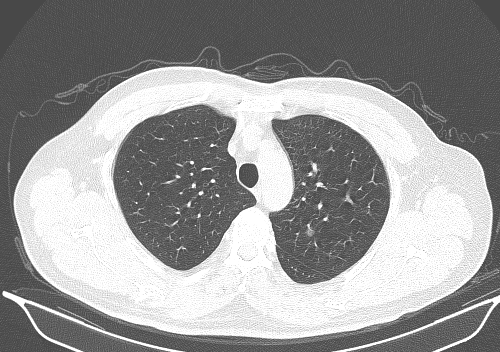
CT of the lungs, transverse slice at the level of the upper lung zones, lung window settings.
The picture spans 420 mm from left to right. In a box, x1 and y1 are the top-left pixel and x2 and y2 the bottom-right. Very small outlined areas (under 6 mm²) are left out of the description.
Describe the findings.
This slice shows a nodule in the upper left lung, surrounded by aerated lung, posteriorly, about 10 by 9 mm. The tumor is larger on the slices below.
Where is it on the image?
It lies within x1=304 y1=229 x2=315 y2=238.